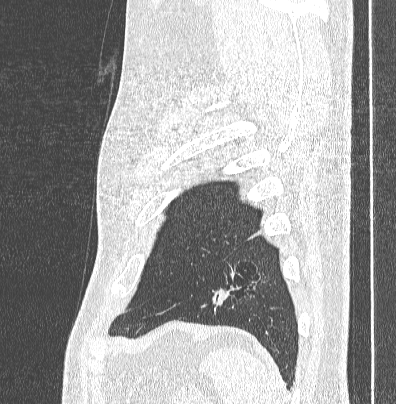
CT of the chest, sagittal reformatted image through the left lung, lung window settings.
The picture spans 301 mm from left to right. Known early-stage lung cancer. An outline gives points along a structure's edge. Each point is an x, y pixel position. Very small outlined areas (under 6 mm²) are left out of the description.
This plane shows a mass in the lower left lung, surrounded by aerated lung, about 4.4 x 2.8 cm. Outline: (238, 259) (245, 259) (248, 263) (256, 263) (258, 266) (261, 279) (257, 284) (257, 290) (248, 294) (235, 307) (231, 306) (231, 298) (229, 296) (225, 302) (223, 300) (218, 304) (214, 302) (212, 296) (218, 287) (225, 285) (228, 278) (227, 270). This is the known early-stage lung cancer.